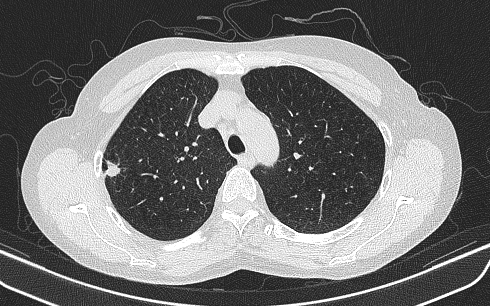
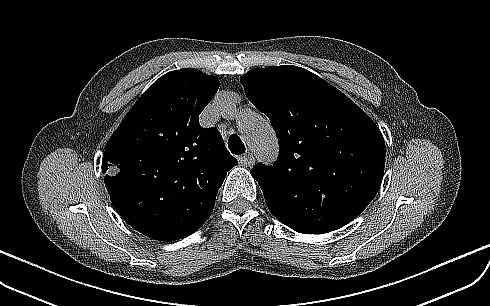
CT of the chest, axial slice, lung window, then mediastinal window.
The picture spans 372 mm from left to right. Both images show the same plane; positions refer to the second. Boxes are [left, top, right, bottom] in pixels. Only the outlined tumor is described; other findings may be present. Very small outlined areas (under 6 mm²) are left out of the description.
Solid nodule within the upper right lung, about 16 by 13 mm in this plane. Its bounding box is [106, 159, 123, 177]. Concerning for primary lung cancer.